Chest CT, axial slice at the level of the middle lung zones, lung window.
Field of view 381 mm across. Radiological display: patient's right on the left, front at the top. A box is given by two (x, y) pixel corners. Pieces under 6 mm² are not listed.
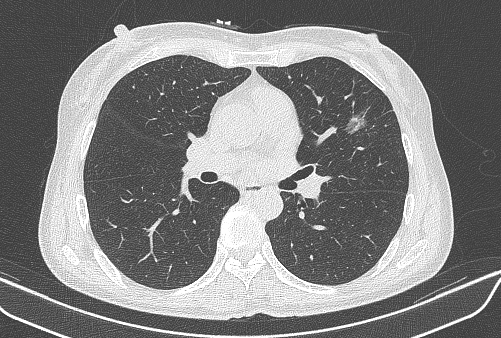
- Findings: A lesion is seen within the mid left lung, with aerated lung around it, toward the front; it measures about 20 x 14 mm here.
- Position: (344, 113)-(365, 135).
- Impression: Primary lung cancer should be considered.